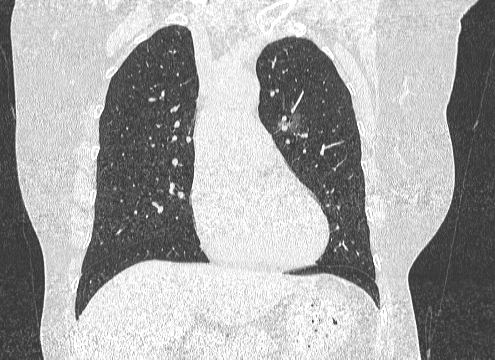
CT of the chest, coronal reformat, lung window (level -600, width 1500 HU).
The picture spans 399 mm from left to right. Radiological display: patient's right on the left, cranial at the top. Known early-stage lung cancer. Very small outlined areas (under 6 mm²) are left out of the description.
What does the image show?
Ground-glass nodule within the mid left lung, with aerated lung around it, about 23 by 20 mm in this plane. In keeping with the known early-stage lung cancer.